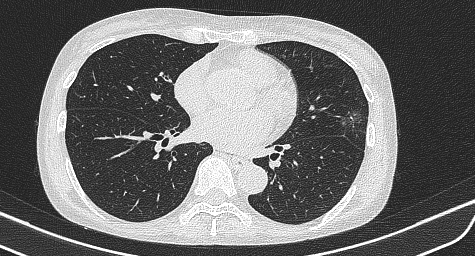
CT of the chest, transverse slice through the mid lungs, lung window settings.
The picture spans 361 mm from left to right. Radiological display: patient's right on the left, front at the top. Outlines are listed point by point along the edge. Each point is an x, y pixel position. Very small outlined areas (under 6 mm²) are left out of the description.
On this image: A nodule is seen within the mid left lung, with aerated lung around it; it measures about 18 by 8 mm here. Outline: (341, 116) (344, 119) (349, 119) (350, 121) (352, 119) (357, 121) (358, 123) (352, 128) (347, 125) (340, 126) (341, 122) (336, 119) (340, 118).
Impression: Primary lung cancer should be considered.